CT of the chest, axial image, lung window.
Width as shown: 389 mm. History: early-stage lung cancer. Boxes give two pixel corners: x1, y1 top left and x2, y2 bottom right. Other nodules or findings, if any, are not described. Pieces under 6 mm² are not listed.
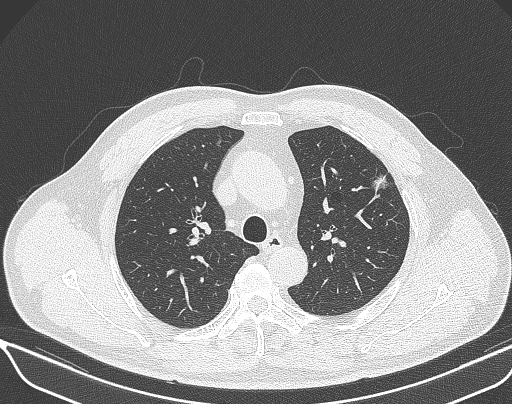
On this image: There is a nodule in the upper left lung, surrounded by aerated lung, toward the front, measuring about 14 by 13 mm on this slice. Its bounding box is x1=372 y1=175 x2=389 y2=191.
IMPRESSION: This is the known early-stage lung cancer.